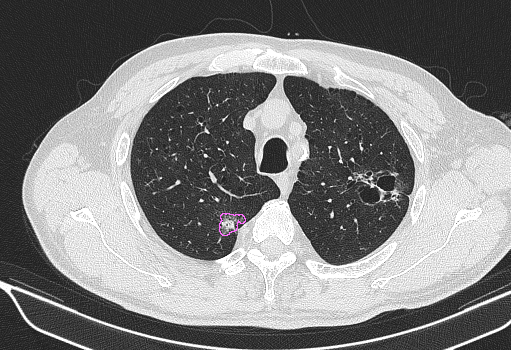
CT of the lungs, axial slice at the level of the upper lung zones, lung window (level -500, width 1400 HU).
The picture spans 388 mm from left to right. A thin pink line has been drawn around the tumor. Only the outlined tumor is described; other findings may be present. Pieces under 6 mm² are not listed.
Nodule within the upper right lung, posteriorly, about 2.1 x 1.5 cm in this plane. Suspicious for primary lung cancer.